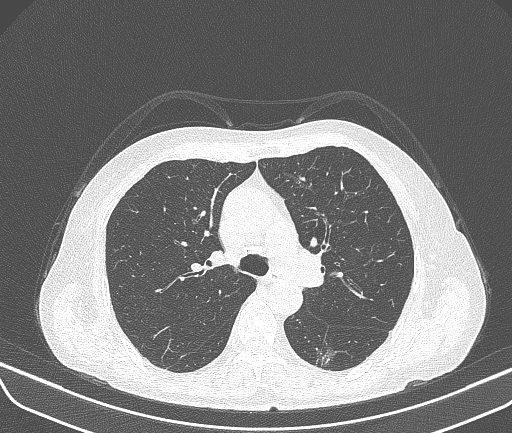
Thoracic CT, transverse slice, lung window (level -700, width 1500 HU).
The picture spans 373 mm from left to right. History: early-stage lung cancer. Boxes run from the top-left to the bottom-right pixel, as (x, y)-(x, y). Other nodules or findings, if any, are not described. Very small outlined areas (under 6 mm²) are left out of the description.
- Findings: There is a nodule within the left lung, with aerated lung around it, posteriorly, measuring about 12 x 9 mm on this slice. This slice lies near the upper end of the tumor.
- Position: (320, 348)-(331, 364).